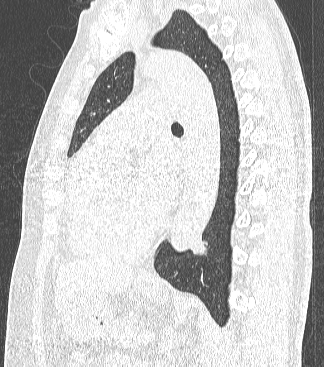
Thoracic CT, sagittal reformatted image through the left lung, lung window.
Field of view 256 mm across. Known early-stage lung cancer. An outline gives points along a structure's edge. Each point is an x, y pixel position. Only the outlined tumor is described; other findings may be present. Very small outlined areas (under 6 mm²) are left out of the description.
- Findings: Solid nodule within the lower left lung, about 16 x 11 mm in this plane.
- Position: 201,238 205,240 204,245 206,249 206,254 203,257 200,254 194,254 193,252 193,247 194,244 195,245 196,244 196,240 199,240.
- Impression: This is the known early-stage lung cancer.